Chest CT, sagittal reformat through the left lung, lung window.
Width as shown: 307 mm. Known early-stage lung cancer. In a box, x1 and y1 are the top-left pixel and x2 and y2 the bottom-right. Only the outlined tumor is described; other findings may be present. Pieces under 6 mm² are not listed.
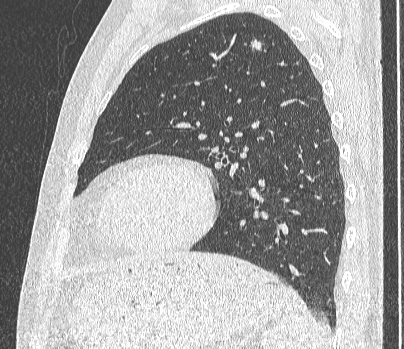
On this image: A nodule is seen in the upper left lung, surrounded by aerated lung; it measures about 12 x 9 mm here. Location on the image: x1=251 y1=38 x2=261 y2=52.
IMPRESSION: This is the known early-stage lung cancer.